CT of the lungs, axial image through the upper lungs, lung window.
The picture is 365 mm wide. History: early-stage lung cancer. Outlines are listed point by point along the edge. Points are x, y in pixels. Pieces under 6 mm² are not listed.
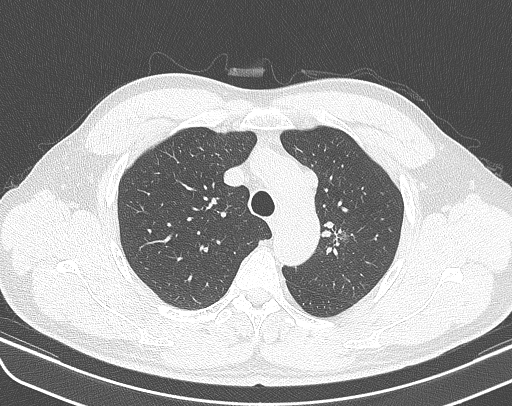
Findings: The outlined tumor is cut in two separate parts on this slice. The tumor lies in the upper left lung, surrounded by aerated lung. Part 1 measures about 11 by 9 mm. Part 2 measures about 9 x 6 mm. The tumor is larger on the slices above. Part 1. Its edge follows (334, 232) (337, 232) (338, 234) (344, 232) (344, 235) (341, 236) (341, 245) (338, 245) (338, 236) (334, 235). Part 2. Outline: (346, 234) (349, 234) (349, 243) (343, 244) (343, 241) (346, 240).